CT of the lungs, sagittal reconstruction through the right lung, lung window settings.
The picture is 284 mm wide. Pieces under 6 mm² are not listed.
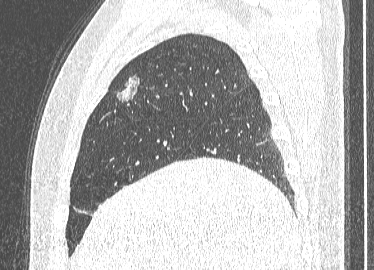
- Findings: Nodule within the mid right lung, with aerated lung around it, toward the front, about 25 x 15 mm in this plane.
- Impression: Primary lung cancer should be considered.